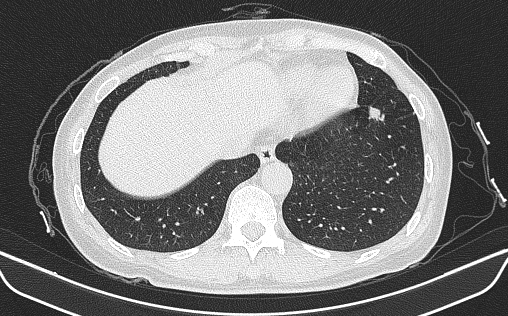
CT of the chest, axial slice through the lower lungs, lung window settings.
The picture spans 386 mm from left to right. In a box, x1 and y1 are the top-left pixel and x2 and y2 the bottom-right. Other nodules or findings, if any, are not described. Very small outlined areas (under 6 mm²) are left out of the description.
A solid nodule is seen in the lower left lung, surrounded by aerated lung, toward the front; it measures about 14 by 9 mm here. It lies within x1=368 y1=108 x2=383 y2=120. Suspicious for primary lung cancer.